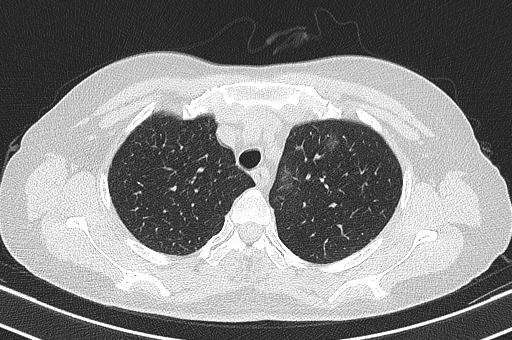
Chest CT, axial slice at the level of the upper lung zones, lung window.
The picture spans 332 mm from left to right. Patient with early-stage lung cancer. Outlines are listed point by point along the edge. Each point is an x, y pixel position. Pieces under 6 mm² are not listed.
The outlined tumor is cut in two separate parts on this slice. The tumor lies within the upper left lung, with aerated lung around it, anteriorly. Part 1 measures about 12 x 12 mm. Part 2 measures about 3 x 3 mm. Part 1. Its outline runs through 326,134 337,135 338,141 336,142 338,143 338,146 335,149 326,148 325,146 323,146 323,139 325,138. Part 2. Outline: 327,150 330,150 330,153 327,153. This is the known early-stage lung cancer.